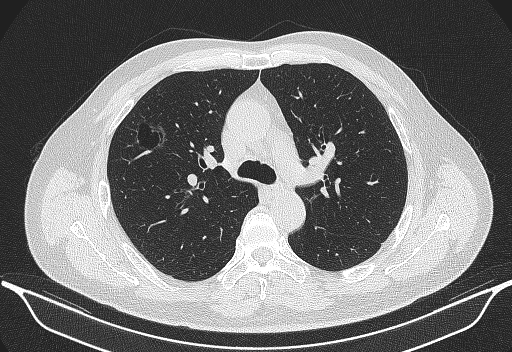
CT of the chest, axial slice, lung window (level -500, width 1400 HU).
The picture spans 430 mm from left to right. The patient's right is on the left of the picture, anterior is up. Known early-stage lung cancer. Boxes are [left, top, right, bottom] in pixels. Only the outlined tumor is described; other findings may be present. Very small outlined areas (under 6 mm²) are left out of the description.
On this image: A lesion is seen within the right lung, with aerated lung around it; it measures about 28 x 26 mm here. Location on the image: [135, 123, 165, 150].
IMPRESSION: This is the known early-stage lung cancer.